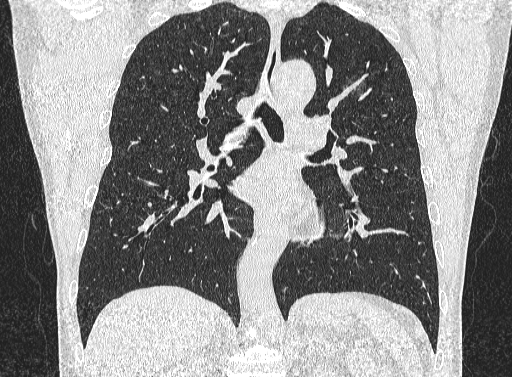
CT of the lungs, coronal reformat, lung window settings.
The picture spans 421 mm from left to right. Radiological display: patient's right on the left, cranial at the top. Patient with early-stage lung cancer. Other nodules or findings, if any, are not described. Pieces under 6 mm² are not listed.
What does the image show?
A nodule is seen within the upper left lung, with aerated lung around it; it measures about 23 x 22 mm here. In keeping with the known early-stage lung cancer.